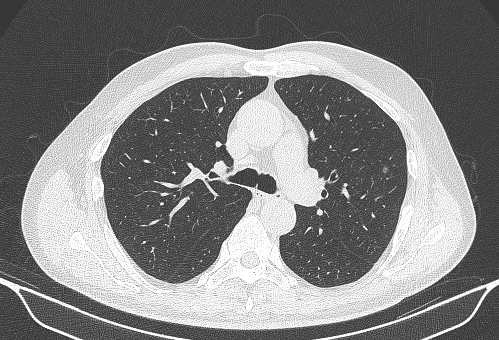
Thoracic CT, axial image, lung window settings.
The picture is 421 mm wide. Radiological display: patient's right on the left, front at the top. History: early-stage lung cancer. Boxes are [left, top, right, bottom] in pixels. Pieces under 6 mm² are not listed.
Findings: There is a nodule within the left lung, with aerated lung around it, measuring about 9 by 9 mm on this slice. The tumor is larger on the slices below. Its bounding box is [381, 166, 390, 174].